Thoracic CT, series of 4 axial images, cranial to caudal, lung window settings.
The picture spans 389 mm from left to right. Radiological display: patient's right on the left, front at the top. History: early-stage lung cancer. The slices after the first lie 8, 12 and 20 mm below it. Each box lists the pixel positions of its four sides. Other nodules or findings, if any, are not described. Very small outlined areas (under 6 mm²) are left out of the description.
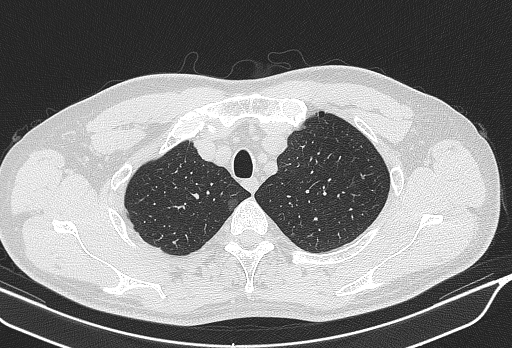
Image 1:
This slice shows a nodule within the upper right lung, about 9 x 8 mm. This slice lies near the upper end of the tumor. It lies within left=227, top=201, right=236, bottom=210.
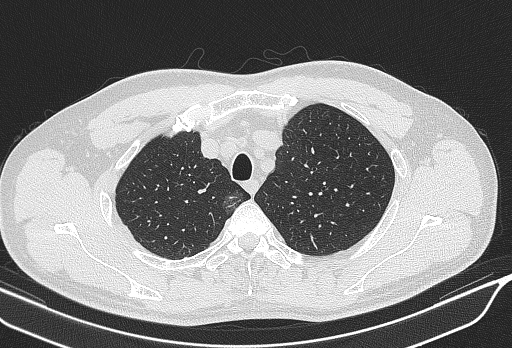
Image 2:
The nodule measures about 2.1 x 1.5 cm here. Its bounding box is left=222, top=190, right=242, bottom=215.
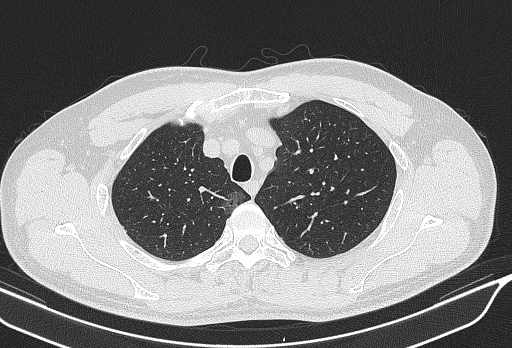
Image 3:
The nodule measures about 2.2 x 1.4 cm here. Its bounding box is left=222, top=192, right=243, bottom=215.
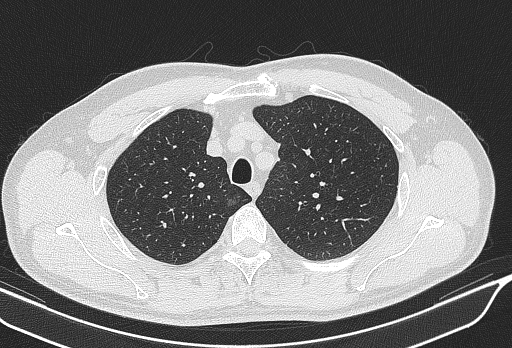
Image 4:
It measures about 10 by 9 mm on this slice. The tumor is larger on the slices above. Location on the image: left=227, top=196, right=239, bottom=206.
Impression: Nodule measuring 21 x 15 mm on its widest slice and 25 mm from top to bottom, volume about 3.1 mL. In keeping with the known early-stage lung cancer.